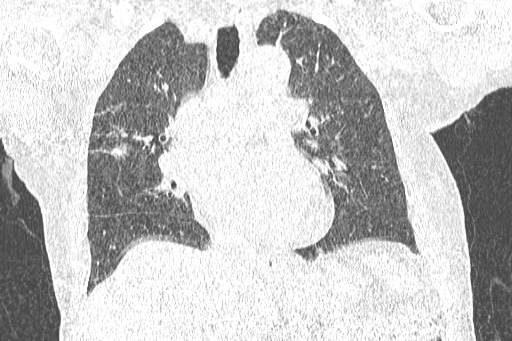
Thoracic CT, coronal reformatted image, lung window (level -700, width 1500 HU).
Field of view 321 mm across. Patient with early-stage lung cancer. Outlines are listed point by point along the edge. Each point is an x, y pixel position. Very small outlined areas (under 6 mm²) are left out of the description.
On this image: A nodule is seen within the mid right lung, with aerated lung around it; it measures about 13 x 10 mm here. Only the margin of the tumor lies in this plane. Its outline runs through (124, 142) (128, 145) (128, 152) (122, 159) (116, 159) (115, 156) (109, 152) (109, 148) (117, 147) (119, 144) (123, 144).